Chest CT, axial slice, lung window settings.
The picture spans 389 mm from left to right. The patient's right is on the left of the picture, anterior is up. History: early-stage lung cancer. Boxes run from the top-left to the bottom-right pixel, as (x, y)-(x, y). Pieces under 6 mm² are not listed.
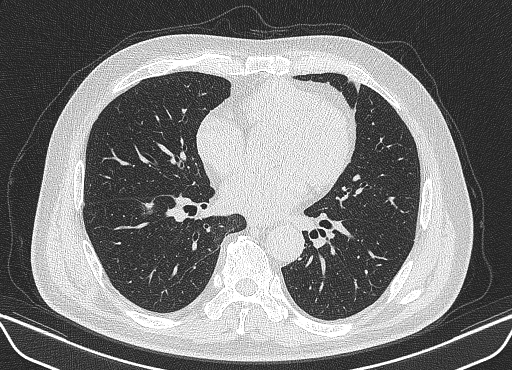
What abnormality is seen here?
Nodule within the mid right lung, with aerated lung around it, about 14 x 14 mm in this plane. In keeping with the known early-stage lung cancer.
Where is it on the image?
Position: (140, 199)-(156, 215).